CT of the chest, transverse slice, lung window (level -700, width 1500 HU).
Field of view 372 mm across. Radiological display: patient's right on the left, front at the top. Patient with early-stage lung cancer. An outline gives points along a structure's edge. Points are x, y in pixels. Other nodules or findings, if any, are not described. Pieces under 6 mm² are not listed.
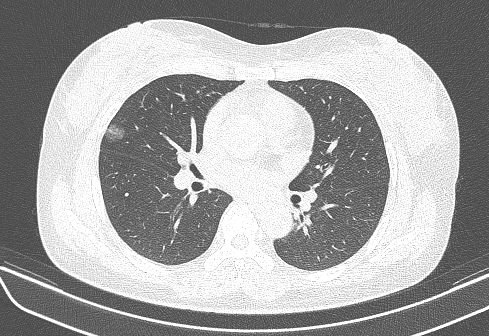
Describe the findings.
Nodule within the mid right lung, toward the front, about 15 x 14 mm in this plane. This is the known early-stage lung cancer.
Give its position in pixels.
Its edge follows (115, 123) (123, 127) (125, 130) (122, 134) (121, 139) (110, 140) (107, 136) (106, 131) (110, 126).